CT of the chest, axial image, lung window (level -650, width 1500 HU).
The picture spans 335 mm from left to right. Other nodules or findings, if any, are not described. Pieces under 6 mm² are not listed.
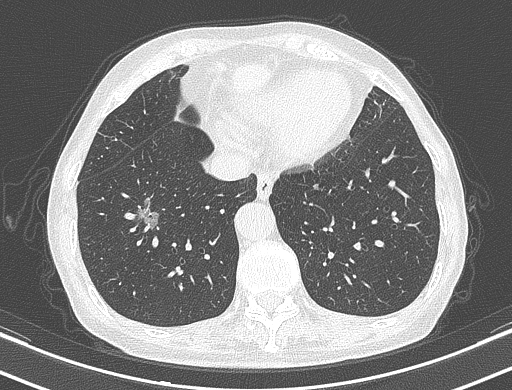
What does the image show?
A nodule is seen within the lower right lung, with aerated lung around it; it measures about 21 by 18 mm here. Suspicious for primary lung cancer.